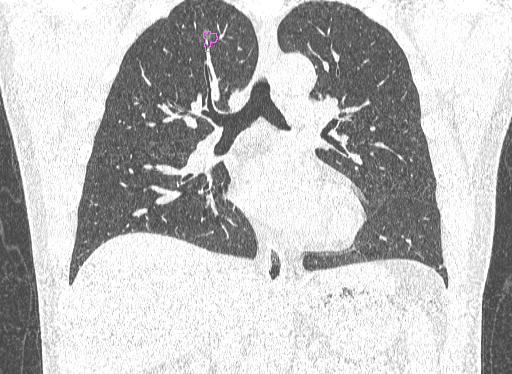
CT of the lungs, coronal reformat, lung window settings.
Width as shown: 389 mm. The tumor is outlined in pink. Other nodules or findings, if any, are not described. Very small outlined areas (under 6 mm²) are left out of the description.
{"findings": "Nodule within the upper right lung, with aerated lung around it, about 15 by 11 mm in this plane. This plane passes near the tumor's edge."}